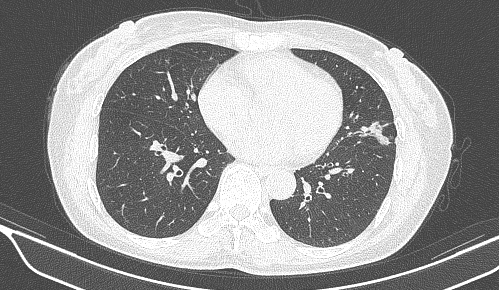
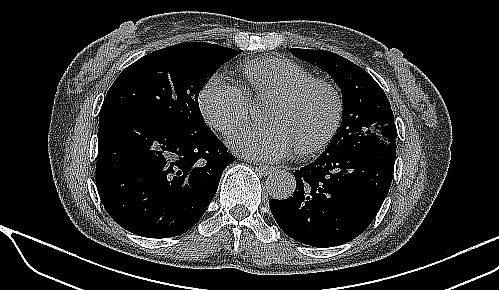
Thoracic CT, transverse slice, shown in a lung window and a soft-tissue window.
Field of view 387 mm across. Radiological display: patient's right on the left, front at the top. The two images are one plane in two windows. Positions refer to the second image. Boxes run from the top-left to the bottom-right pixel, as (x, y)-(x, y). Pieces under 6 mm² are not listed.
This slice shows a nodule within the lower left lung, with aerated lung around it, about 2.2 x 1.6 cm. Position: (365, 120)-(388, 145). Suspicious for primary lung cancer.